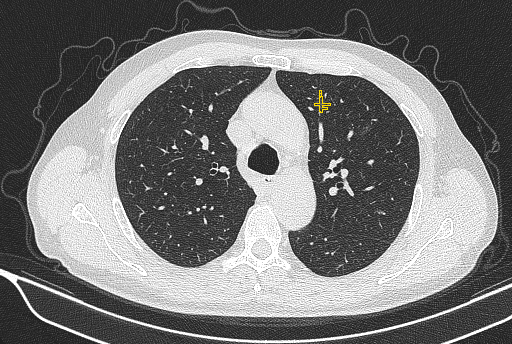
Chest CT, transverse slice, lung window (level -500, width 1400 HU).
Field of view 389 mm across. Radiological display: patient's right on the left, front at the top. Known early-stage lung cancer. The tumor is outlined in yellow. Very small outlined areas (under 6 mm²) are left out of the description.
This slice shows a nodule in the upper left lung, surrounded by aerated lung, anteriorly, about 11 by 11 mm. This slice lies near the lower end of the tumor.